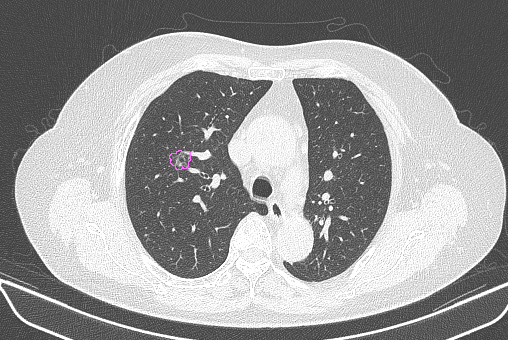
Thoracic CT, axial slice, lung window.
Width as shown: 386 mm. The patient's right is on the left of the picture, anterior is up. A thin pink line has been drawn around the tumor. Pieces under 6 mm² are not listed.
There is a nodule in the upper right lung, surrounded by aerated lung, measuring about 1.6 x 1.4 cm on this slice. Primary lung cancer should be considered.